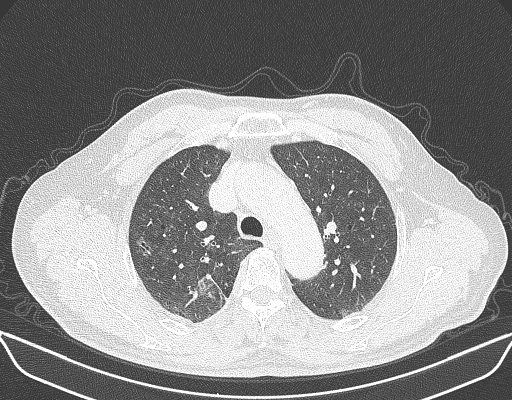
CT of the lungs, axial image, lung window.
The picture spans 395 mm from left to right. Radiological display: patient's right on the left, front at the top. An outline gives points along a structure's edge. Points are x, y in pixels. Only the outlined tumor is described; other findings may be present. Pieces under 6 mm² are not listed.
Findings: There is a lesion within the upper right lung, with aerated lung around it, toward the back, measuring about 15 x 7 mm on this slice. The tumor is larger on the slices below. Its outline runs through 205,277 208,277 211,281 211,284 209,286 215,289 215,292 213,294 209,294 207,292 207,289 209,287 206,286 203,282 203,279.